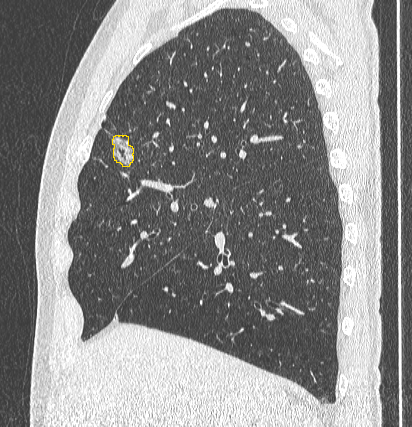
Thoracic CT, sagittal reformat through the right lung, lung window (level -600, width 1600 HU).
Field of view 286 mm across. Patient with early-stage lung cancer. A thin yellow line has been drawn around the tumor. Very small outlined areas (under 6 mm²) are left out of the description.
- Findings: This plane shows a lesion within the right lung, with aerated lung around it, toward the front, about 2.2 x 1.4 cm. Only the margin of the tumor lies in this plane.